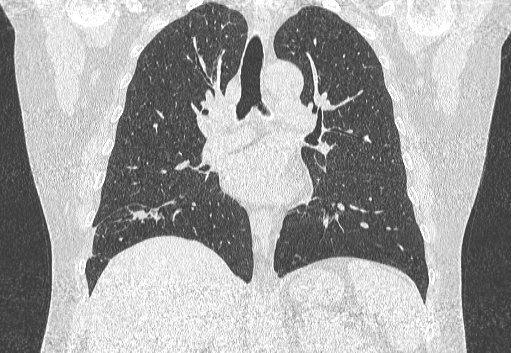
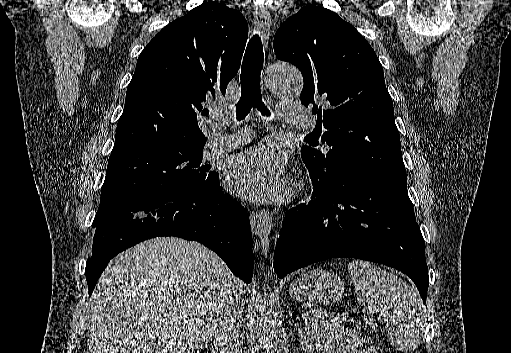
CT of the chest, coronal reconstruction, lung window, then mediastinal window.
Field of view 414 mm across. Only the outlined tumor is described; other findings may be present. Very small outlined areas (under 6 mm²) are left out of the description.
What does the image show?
There is a nodule within the lower right lung, with aerated lung around it, measuring about 24 by 13 mm on this plane. Primary lung cancer should be considered.